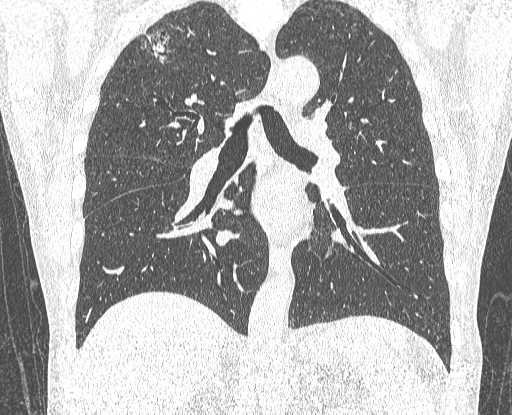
CT of the lungs, coronal reconstruction, lung window settings.
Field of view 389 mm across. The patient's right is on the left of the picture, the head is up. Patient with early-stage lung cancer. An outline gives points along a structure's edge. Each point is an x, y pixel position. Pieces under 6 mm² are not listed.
FINDINGS: There is a nodule within the upper right lung, with aerated lung around it, measuring about 2.8 x 1.9 cm on this plane. Its edge follows 158,30 161,30 162,32 167,34 169,38 169,48 167,50 168,54 166,57 166,62 163,65 162,63 159,62 159,59 157,57 151,58 150,55 147,53 148,46 150,44 147,37 149,34 153,34 157,32.
Conclusion: This is the known early-stage lung cancer.